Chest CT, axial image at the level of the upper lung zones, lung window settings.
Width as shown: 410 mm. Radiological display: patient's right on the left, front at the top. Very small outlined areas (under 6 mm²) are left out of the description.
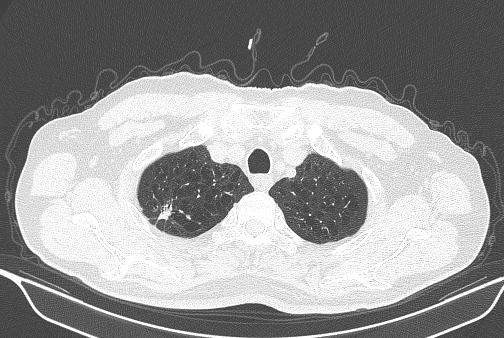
On this image: This slice shows a nodule within the upper right lung, with aerated lung around it, about 16 by 10 mm.
IMPRESSION: Suspicious for primary lung cancer.